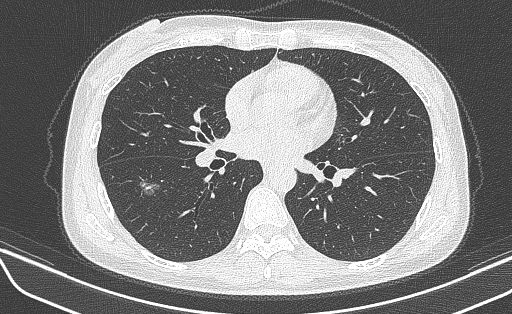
CT of the lungs, transverse slice, lung window (level -600, width 1500 HU).
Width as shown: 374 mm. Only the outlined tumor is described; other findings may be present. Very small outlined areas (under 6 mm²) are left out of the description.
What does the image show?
This slice shows a nodule in the mid right lung, surrounded by aerated lung, about 1.7 x 1.2 cm. Concerning for primary lung cancer.